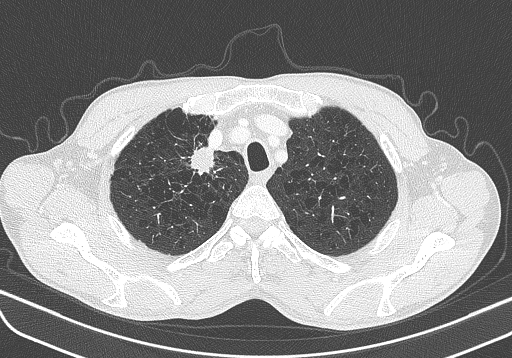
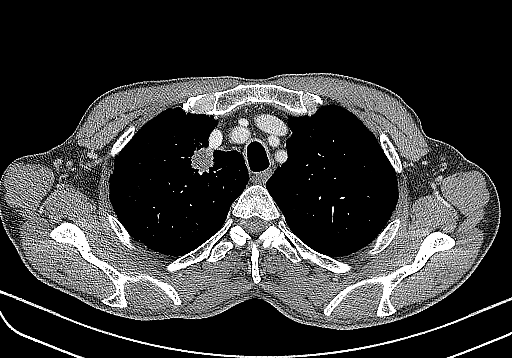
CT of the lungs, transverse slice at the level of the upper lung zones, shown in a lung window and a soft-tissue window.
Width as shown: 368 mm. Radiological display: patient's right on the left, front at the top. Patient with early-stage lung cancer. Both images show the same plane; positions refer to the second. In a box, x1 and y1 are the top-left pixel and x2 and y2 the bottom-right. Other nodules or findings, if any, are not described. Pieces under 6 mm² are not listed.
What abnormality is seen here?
Solid nodule in the upper right lung, surrounded by aerated lung, about 22 x 18 mm in this plane. In keeping with the known early-stage lung cancer.
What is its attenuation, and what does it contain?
It has a median attenuation of about 40 HU.
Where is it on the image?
Its bounding box is x1=191 y1=146 x2=214 y2=174.